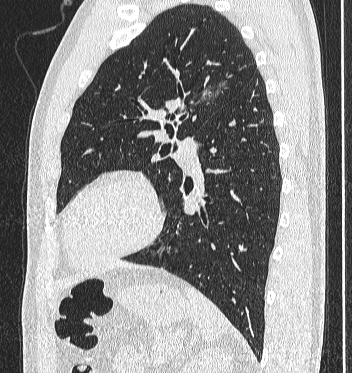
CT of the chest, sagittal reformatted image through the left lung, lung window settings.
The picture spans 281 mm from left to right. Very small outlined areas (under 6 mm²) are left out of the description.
FINDINGS: There is a nodule in the upper left lung, surrounded by aerated lung, toward the back, measuring about 24 by 20 mm on this plane.
Summary: Suspicious for primary lung cancer.